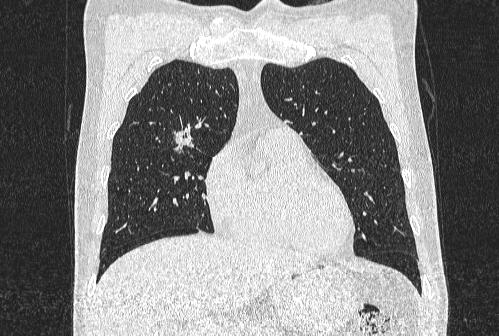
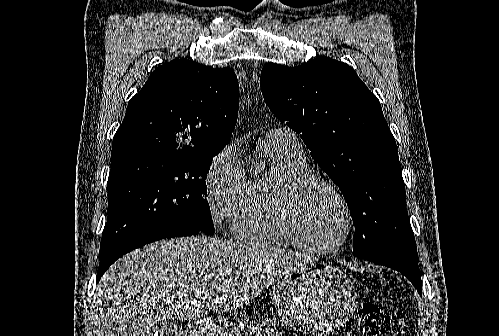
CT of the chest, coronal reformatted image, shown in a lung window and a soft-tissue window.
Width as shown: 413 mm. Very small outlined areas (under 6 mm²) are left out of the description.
A nodule is seen within the mid right lung, with aerated lung around it; it measures about 2.3 x 1.5 cm here. Primary lung cancer should be considered.